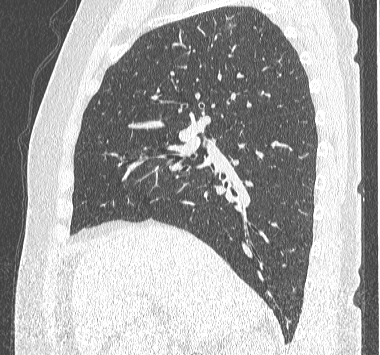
Thoracic CT, sagittal reformat of the right lung, lung window.
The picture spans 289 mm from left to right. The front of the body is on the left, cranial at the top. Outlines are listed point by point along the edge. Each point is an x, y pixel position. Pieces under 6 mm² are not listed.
Nodule within the upper right lung, with aerated lung around it, about 1.7 x 1.3 cm in this plane. Its outline runs through (233, 16) (238, 18) (239, 20) (238, 25) (234, 29) (234, 32) (231, 35) (229, 33) (225, 35) (221, 29) (221, 24) (225, 18). Suspicious for primary lung cancer.